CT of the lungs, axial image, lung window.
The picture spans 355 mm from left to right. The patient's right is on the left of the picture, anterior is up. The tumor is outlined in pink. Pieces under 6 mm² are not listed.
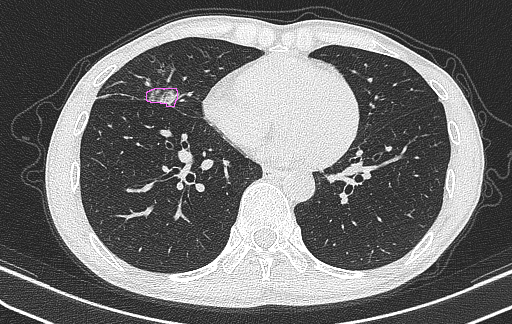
- Findings: Lesion in the lower right lung, surrounded by aerated lung, anteriorly, about 22 x 15 mm in this plane. This slice lies near the lower end of the tumor.